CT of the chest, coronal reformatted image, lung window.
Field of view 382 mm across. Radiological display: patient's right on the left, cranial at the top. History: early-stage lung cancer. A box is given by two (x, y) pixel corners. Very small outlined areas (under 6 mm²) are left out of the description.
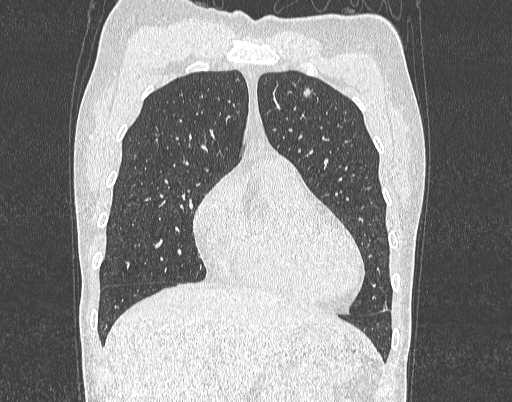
Description: A nodule is seen in the upper left lung, surrounded by aerated lung; it measures about 12 x 9 mm here. Location on the image: (304, 86)-(314, 100).
Summary: In keeping with the known early-stage lung cancer.